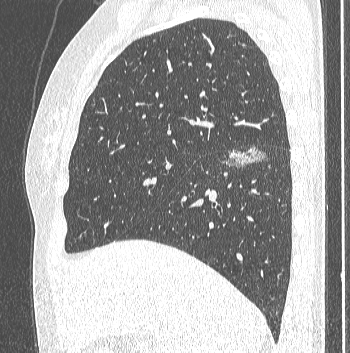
Chest CT, sagittal reformat of the right lung, lung window (level -700, width 1500 HU).
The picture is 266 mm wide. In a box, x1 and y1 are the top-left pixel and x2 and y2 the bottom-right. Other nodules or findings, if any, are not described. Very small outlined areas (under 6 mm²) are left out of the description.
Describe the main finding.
A lesion is seen within the mid right lung, with aerated lung around it, posteriorly; it measures about 2.9 x 1.8 cm here. Concerning for primary lung cancer.
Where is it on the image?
It lies within x1=228 y1=145 x2=265 y2=170.